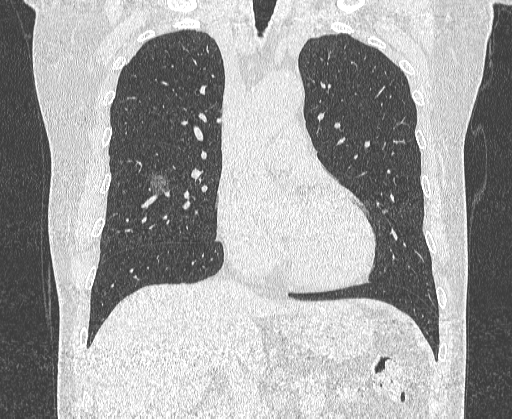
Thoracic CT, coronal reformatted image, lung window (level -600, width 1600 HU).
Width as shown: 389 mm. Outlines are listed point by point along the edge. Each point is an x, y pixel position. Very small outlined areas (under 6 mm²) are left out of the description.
There is a ground-glass nodule within the mid right lung, with aerated lung around it, measuring about 19 x 16 mm on this plane. Outline: 160,172 162,172 164,177 167,179 168,191 164,191 162,195 154,195 153,188 151,186 151,179 153,175 158,175. Suspicious for primary lung cancer.